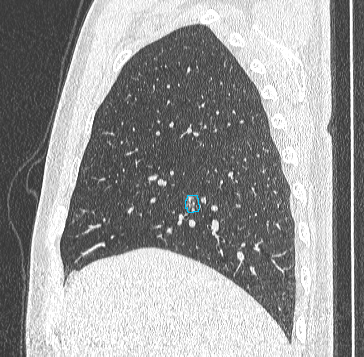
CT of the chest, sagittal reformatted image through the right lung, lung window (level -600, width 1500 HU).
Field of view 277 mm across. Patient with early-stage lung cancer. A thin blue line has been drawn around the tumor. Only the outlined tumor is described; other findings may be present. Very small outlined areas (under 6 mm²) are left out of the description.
Findings: A nodule is seen in the right lung, surrounded by aerated lung; it measures about 13 x 12 mm here.
Impression: This is the known early-stage lung cancer.